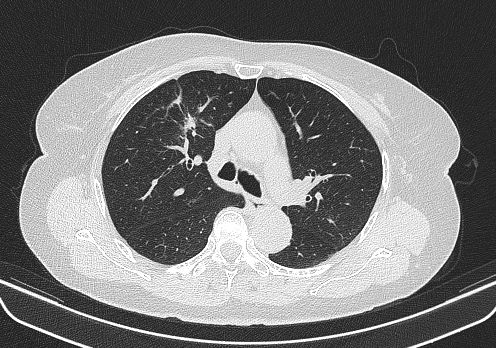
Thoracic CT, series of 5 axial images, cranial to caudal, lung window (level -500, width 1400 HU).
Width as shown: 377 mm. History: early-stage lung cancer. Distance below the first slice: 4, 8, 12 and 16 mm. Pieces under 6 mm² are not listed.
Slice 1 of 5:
There is a nodule in the mid right lung, surrounded by aerated lung, anteriorly, measuring about 1.8 x 1.3 cm on this slice.
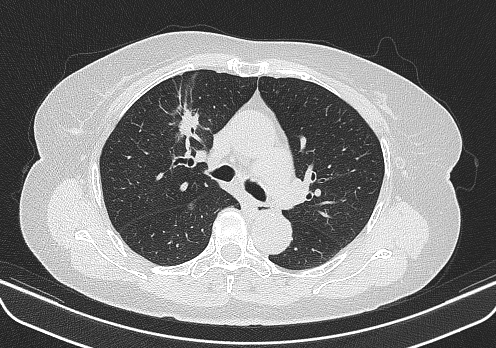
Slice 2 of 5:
There is a solid nodule in the mid right lung, anteriorly, measuring about 2.2 x 1.9 cm on this slice.
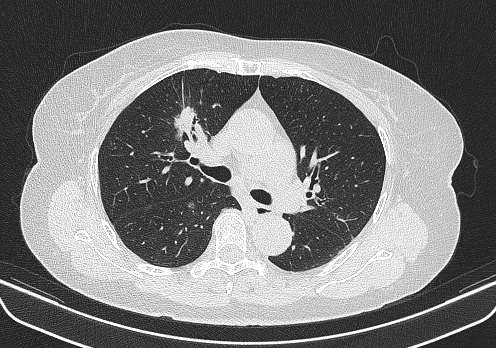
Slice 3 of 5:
It measures about 23 x 22 mm on this slice.
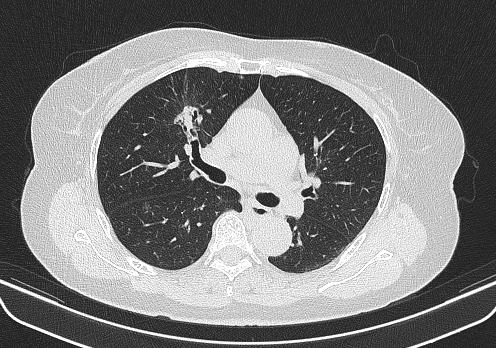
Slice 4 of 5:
There is a solid nodule in the mid right lung, anteriorly, measuring about 24 by 22 mm on this slice.
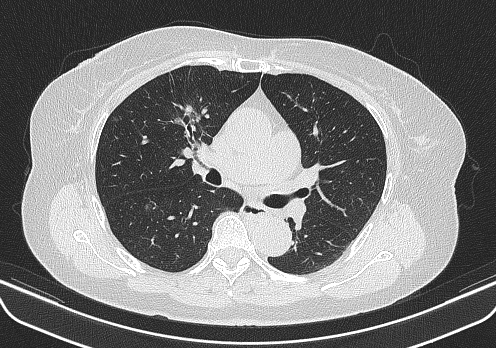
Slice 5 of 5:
Nodule in the mid right lung, toward the front, about 23 by 21 mm in this plane.
Conclusion: The solid nodule measures 23 x 22 mm at its widest and spans 23 mm craniocaudally. In keeping with the known early-stage lung cancer.